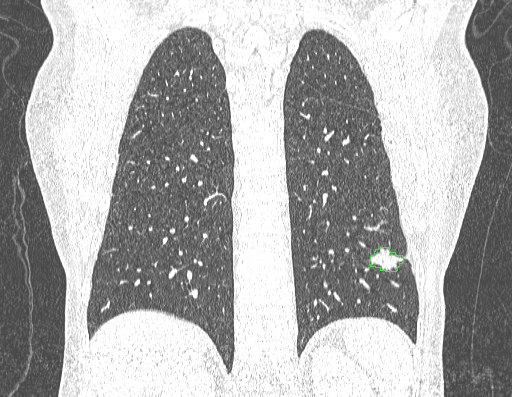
CT of the chest, coronal reformat, lung window.
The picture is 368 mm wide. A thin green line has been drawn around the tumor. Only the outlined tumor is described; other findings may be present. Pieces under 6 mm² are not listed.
- Findings: A solid nodule is seen within the lower left lung, with aerated lung around it; it measures about 24 x 18 mm here.
- Impression: Suspicious for primary lung cancer.